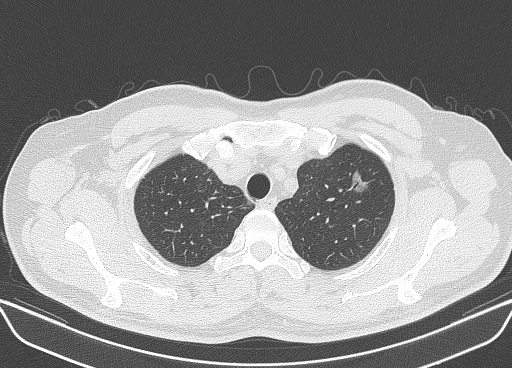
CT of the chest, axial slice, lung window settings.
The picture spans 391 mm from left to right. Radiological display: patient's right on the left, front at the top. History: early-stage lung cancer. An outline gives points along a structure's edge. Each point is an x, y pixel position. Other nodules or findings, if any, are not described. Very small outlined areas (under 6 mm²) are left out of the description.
- Findings: This slice shows a nodule in the upper left lung, surrounded by aerated lung, about 1.9 x 1.3 cm.
- Position: Its edge follows 356,171 360,171 362,173 363,179 368,184 367,186 368,189 364,193 359,193 352,187 353,182 351,178 352,174.
- Impression: This is the known early-stage lung cancer.